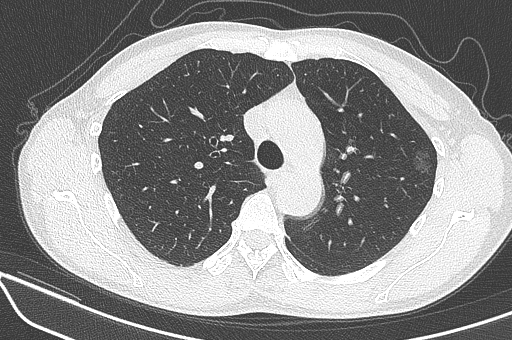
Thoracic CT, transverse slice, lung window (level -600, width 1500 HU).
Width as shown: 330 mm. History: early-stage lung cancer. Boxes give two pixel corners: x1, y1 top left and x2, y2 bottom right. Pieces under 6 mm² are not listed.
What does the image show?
A nodule is seen within the left lung, with aerated lung around it; it measures about 1.5 x 1.2 cm here. This is the known early-stage lung cancer.
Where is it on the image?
Its bounding box is x1=415 y1=151 x2=431 y2=172.